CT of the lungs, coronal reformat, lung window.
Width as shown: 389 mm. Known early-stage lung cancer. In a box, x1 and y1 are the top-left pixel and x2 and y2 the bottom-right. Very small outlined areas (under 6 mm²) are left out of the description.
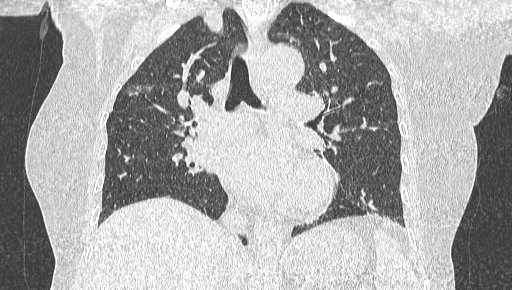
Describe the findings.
A nodule is seen within the right lung, with aerated lung around it; it measures about 23 x 14 mm here. In keeping with the known early-stage lung cancer.
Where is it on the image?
Position: x1=125 y1=80 x2=153 y2=98.